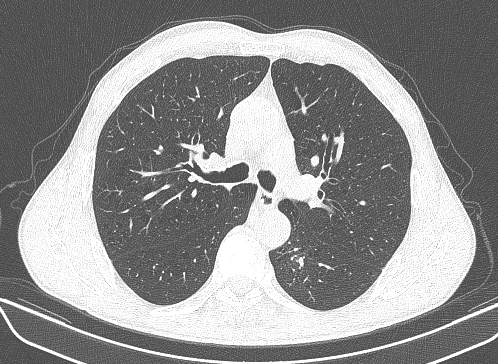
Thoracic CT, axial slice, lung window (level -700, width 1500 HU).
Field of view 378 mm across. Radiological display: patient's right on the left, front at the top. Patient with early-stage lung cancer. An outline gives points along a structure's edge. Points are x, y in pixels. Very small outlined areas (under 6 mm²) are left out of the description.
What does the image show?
There is a nodule within the left lung, posteriorly, measuring about 10 by 6 mm on this slice. The tumor is larger on the slices below.
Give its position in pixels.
Its outline runs through (293, 256) (301, 259) (303, 262) (301, 264) (296, 262) (294, 263) (291, 259).